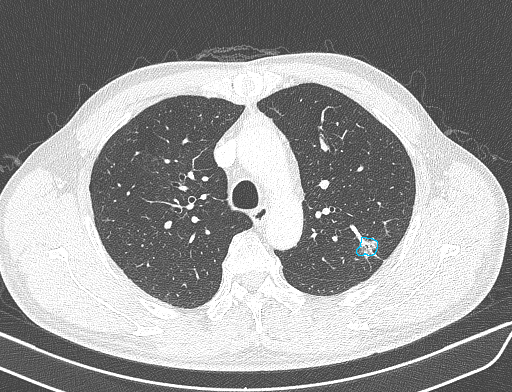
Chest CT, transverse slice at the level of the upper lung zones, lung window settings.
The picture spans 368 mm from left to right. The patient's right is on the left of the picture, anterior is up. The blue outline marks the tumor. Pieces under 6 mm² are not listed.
- Findings: A nodule is seen within the upper left lung, with aerated lung around it, toward the back; it measures about 16 by 14 mm here.
- Impression: Primary lung cancer should be considered.